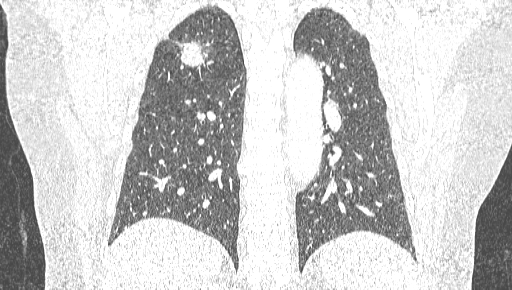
Thoracic CT, coronal reconstruction, lung window.
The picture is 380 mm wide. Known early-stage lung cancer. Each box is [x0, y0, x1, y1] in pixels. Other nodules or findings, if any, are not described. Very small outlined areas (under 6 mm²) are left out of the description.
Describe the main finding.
There is a solid nodule in the upper right lung, surrounded by aerated lung, measuring about 2.2 x 2.0 cm on this plane. This is the known early-stage lung cancer.
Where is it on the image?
It lies within [180, 42, 207, 66].